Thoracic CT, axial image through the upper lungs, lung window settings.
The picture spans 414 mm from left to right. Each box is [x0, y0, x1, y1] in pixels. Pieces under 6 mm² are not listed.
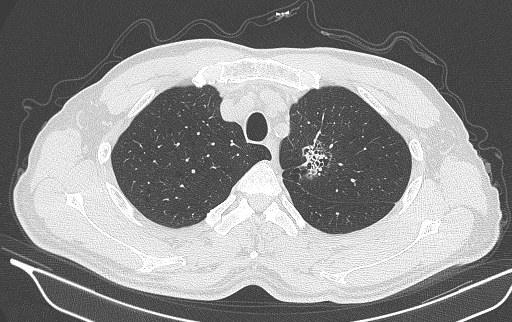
There is a mass in the upper left lung, surrounded by aerated lung, measuring about 32 x 26 mm on this slice. Its bounding box is [300, 141, 330, 179]. Concerning for primary lung cancer.